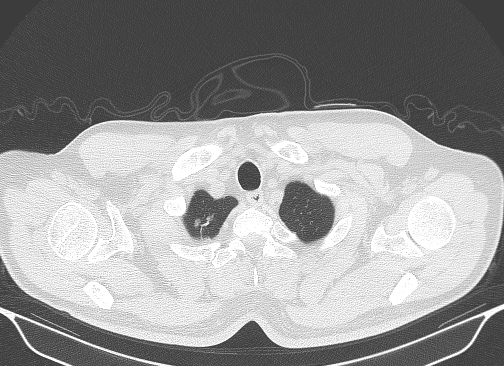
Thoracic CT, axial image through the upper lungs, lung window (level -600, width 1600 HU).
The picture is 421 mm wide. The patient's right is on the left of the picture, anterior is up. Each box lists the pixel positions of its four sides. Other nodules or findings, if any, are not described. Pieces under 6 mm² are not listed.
Findings: This slice shows a nodule in the upper right lung, surrounded by aerated lung, about 21 by 14 mm. Location on the image: left=192, top=212, right=215, bottom=230.
Summary: Suspicious for primary lung cancer.